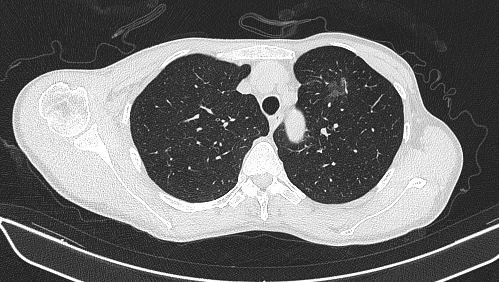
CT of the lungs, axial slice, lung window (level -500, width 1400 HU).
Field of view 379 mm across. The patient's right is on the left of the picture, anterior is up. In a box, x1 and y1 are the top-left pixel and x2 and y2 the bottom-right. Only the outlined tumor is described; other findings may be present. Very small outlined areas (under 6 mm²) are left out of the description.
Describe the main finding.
Nodule in the upper left lung, surrounded by aerated lung, anteriorly, about 2.1 x 1.8 cm in this plane. Primary lung cancer should be considered.
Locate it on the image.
It lies within x1=324 y1=77 x2=347 y2=97.